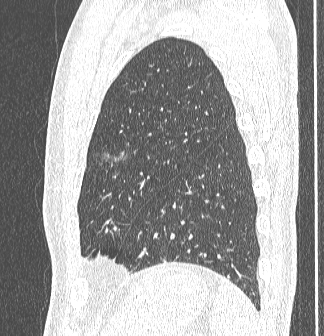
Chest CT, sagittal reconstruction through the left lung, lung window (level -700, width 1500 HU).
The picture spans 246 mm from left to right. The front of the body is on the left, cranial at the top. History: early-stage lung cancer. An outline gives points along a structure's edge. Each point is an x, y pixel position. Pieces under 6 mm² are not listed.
- Findings: This plane shows a nodule in the mid left lung, surrounded by aerated lung, anteriorly, about 27 by 17 mm.
- Position: Its edge follows (125, 146) (127, 147) (129, 151) (132, 151) (133, 156) (135, 158) (134, 161) (130, 160) (126, 162) (121, 161) (118, 162) (114, 166) (111, 164) (109, 165) (105, 164) (102, 161) (101, 157) (102, 154) (108, 153) (109, 151) (117, 151) (118, 153).
- Impression: This is the known early-stage lung cancer.